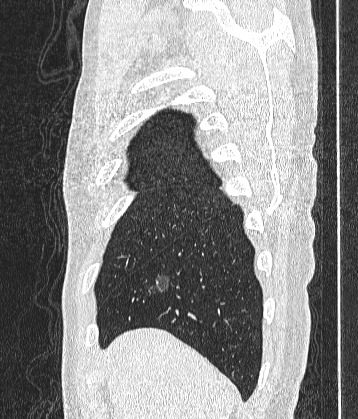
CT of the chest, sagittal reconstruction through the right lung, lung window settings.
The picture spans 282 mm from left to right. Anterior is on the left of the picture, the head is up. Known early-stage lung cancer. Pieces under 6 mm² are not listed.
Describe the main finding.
A nodule is seen within the lower right lung, with aerated lung around it; it measures about 21 by 16 mm here. This is the known early-stage lung cancer.